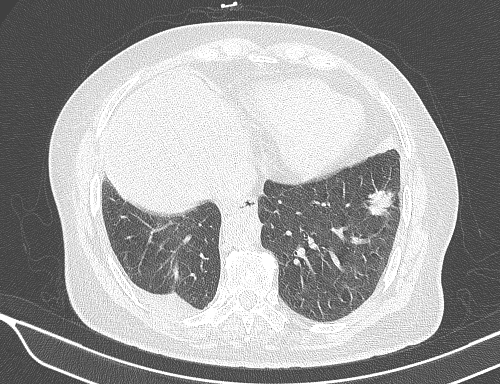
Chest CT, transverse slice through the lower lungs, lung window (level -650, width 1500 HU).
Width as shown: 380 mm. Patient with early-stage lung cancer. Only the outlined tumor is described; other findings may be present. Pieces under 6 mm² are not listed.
A solid nodule is seen within the lower left lung, with aerated lung around it; it measures about 23 x 19 mm here. In keeping with the known early-stage lung cancer.